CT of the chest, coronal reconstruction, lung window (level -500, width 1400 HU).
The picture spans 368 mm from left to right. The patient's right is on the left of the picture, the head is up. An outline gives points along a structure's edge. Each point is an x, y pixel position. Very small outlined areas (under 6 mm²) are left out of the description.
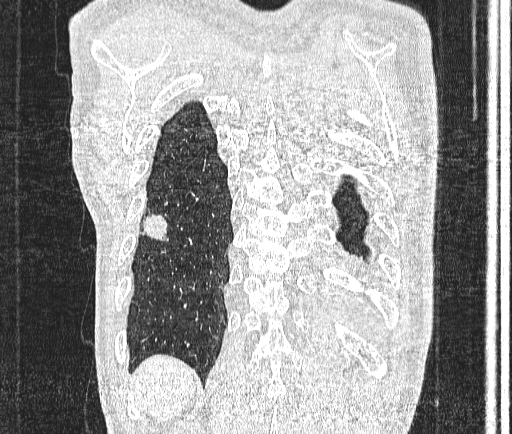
A solid nodule is seen in the right lung, surrounded by aerated lung; it measures about 2.2 x 2.0 cm here. Its edge follows 156,213 159,214 160,216 165,217 168,223 167,225 168,234 166,240 164,241 161,240 160,238 157,240 154,237 149,237 143,231 143,224 146,218. Concerning for primary lung cancer.